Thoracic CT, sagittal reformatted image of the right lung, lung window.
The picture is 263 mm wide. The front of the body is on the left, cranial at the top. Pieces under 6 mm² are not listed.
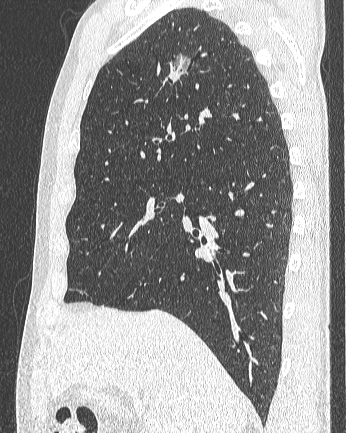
FINDINGS: There is a nodule in the upper right lung, surrounded by aerated lung, measuring about 2.9 x 2.0 cm on this plane.
Impression: Concerning for primary lung cancer.